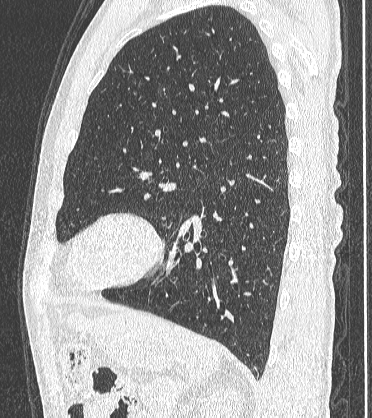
Thoracic CT, sagittal reformat of the left lung, lung window (level -600, width 1500 HU).
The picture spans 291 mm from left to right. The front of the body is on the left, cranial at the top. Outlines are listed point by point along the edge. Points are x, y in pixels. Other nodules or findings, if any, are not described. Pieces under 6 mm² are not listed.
Findings: This plane shows a ground-glass nodule within the upper left lung, with aerated lung around it, about 1.7 x 1.4 cm. Its edge follows 160,83 165,83 165,85 167,87 170,87 171,90 174,91 174,96 172,98 172,100 169,102 166,102 164,100 159,100 156,93 156,87 158,87 160,85.
Summary: Concerning for primary lung cancer.